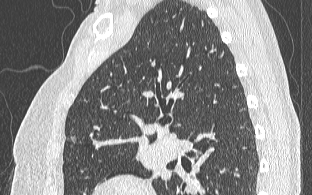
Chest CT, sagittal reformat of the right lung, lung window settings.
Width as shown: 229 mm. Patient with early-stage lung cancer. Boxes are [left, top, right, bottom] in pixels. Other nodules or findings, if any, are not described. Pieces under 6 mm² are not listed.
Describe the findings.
Nodule in the right lung, surrounded by aerated lung, anteriorly, about 13 by 8 mm in this plane. In keeping with the known early-stage lung cancer.
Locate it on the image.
Its bounding box is [70, 132, 85, 141].